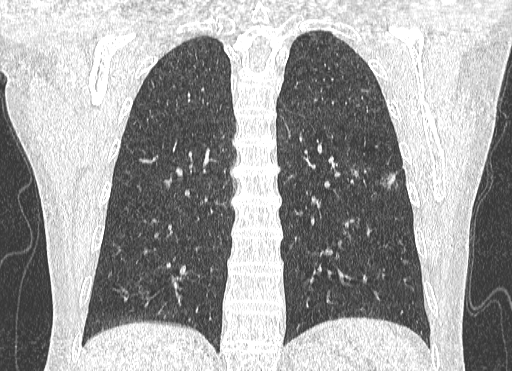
Chest CT, coronal reconstruction, lung window (level -600, width 1500 HU).
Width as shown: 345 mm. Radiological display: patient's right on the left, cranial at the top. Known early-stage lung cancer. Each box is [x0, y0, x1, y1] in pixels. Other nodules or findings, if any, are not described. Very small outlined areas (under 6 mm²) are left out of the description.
There is a nodule in the mid left lung, surrounded by aerated lung, measuring about 8 by 7 mm on this plane. This plane passes near the tumor's edge. Location on the image: [351, 169, 360, 180].